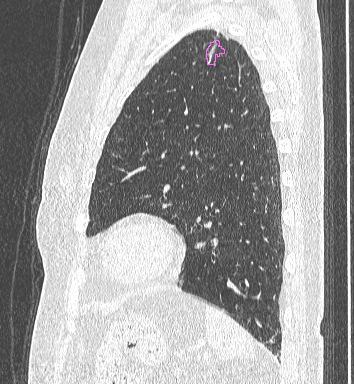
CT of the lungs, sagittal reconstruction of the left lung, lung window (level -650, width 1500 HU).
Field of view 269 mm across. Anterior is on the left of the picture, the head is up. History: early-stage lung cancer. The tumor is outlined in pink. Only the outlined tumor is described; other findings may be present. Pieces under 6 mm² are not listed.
- Findings: A nodule is seen within the upper left lung, with aerated lung around it; it measures about 1.9 x 1.2 cm here.
- Impression: In keeping with the known early-stage lung cancer.